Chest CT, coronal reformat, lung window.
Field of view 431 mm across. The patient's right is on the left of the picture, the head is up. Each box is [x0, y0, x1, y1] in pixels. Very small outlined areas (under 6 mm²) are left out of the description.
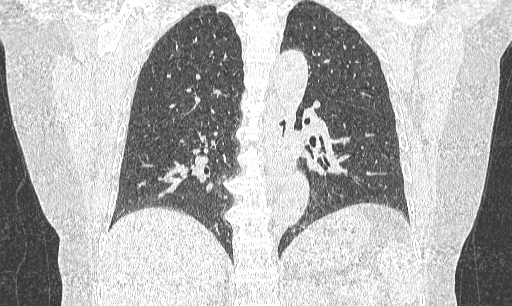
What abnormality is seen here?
A nodule is seen within the upper right lung, with aerated lung around it; it measures about 8 x 8 mm here. Primary lung cancer should be considered.
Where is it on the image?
Position: [173, 48, 180, 56].